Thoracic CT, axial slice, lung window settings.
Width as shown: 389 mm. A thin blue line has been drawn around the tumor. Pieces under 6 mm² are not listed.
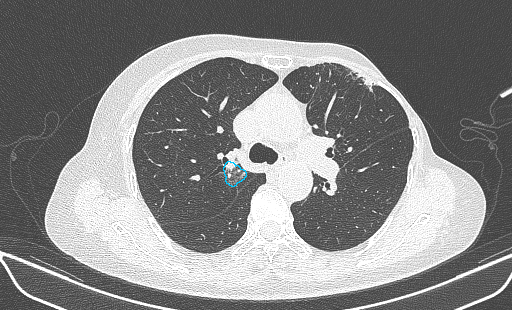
On this image: This slice shows a lesion within the right lung, about 19 x 16 mm.
Summary: Concerning for primary lung cancer.